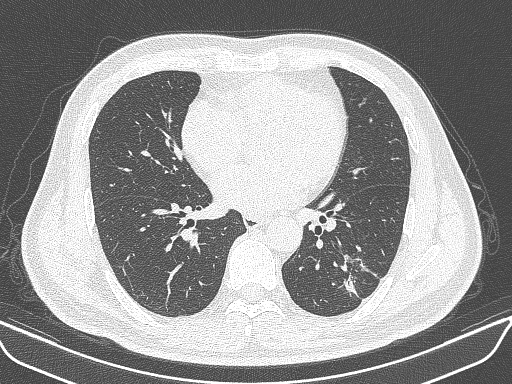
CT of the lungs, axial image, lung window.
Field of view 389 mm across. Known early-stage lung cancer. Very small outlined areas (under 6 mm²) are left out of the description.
Nodule in the left lung, surrounded by aerated lung, toward the back, about 16 x 10 mm in this plane. The tumor is larger on the slices below.